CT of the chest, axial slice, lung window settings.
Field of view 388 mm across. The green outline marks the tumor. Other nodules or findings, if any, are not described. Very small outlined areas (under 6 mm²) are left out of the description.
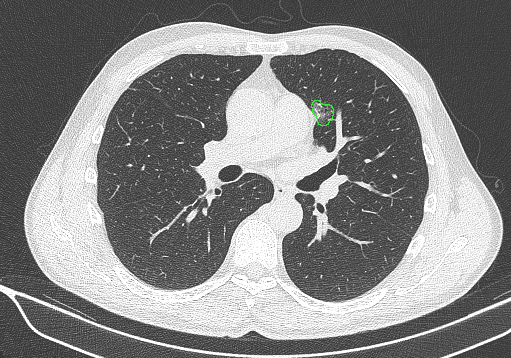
On this image: This slice shows a nodule within the mid left lung, toward the front, about 2.0 x 1.5 cm.
Conclusion: Primary lung cancer should be considered.